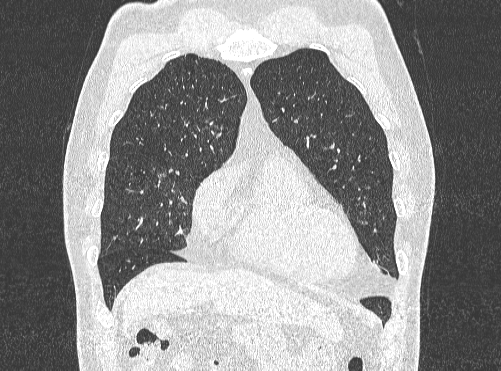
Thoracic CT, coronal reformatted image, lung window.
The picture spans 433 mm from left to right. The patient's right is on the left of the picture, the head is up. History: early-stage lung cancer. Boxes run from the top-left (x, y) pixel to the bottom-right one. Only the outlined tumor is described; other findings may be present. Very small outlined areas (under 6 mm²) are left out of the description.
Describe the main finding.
Nodule within the mid right lung, with aerated lung around it, about 9 by 6 mm in this plane. This plane passes near the tumor's edge.
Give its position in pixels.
It lies within (159, 171) to (165, 179).